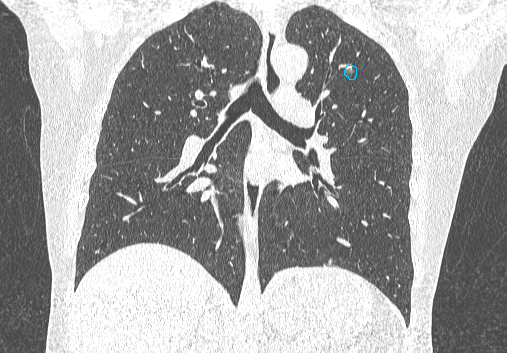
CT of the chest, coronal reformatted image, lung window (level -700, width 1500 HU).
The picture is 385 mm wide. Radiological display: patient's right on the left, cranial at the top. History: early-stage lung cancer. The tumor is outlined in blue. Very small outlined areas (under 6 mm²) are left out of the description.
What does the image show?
This plane shows a nodule within the upper left lung, with aerated lung around it, about 11 x 9 mm. This is the known early-stage lung cancer.